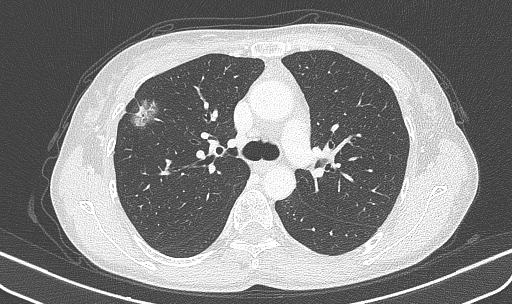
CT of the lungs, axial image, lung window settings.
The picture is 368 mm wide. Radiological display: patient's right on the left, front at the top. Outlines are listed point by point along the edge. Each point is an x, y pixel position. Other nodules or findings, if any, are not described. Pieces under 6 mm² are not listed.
Findings: A nodule is seen in the right lung, surrounded by aerated lung; it measures about 2.7 x 1.7 cm here. Its outline runs through (146, 98) (147, 101) (152, 99) (155, 100) (157, 109) (156, 116) (152, 119) (151, 123) (147, 124) (145, 128) (141, 127) (133, 129) (131, 127) (133, 123) (132, 120) (133, 111) (139, 106) (140, 101).
Summary: Concerning for primary lung cancer.